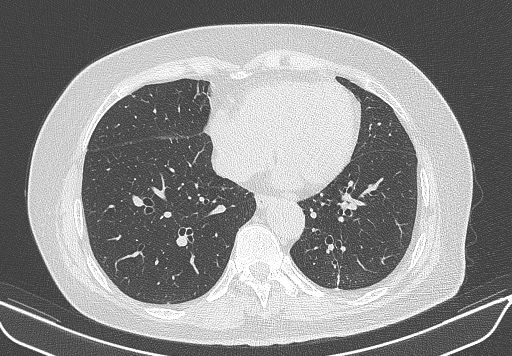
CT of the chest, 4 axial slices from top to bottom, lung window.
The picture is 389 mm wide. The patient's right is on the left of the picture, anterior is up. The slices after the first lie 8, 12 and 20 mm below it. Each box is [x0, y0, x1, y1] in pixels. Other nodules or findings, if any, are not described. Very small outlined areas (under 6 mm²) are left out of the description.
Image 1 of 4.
There is a nodule in the lower left lung, surrounded by aerated lung, toward the back, measuring about 8 by 5 mm on this slice. The tumor is larger on the slices below. Its bounding box is [336, 275, 342, 285].
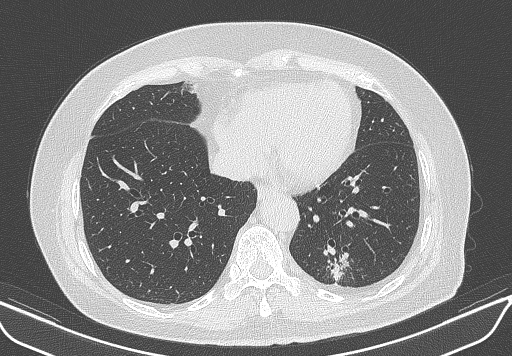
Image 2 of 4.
Nodule in the lower left lung, toward the back, about 2.0 x 1.3 cm in this plane.
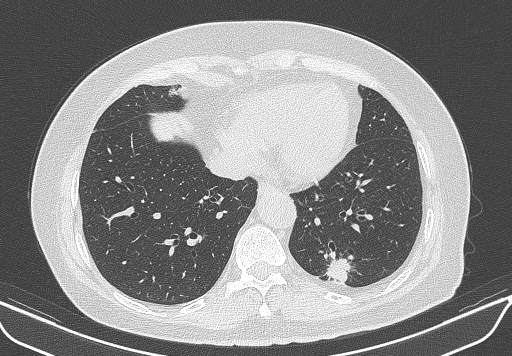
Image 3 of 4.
The solid nodule measures about 2.2 x 2.1 cm here.
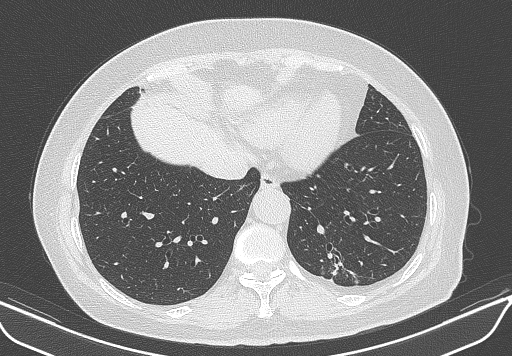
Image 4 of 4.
There is a nodule in the lower left lung, surrounded by aerated lung, posteriorly, measuring about 9 x 8 mm on this slice. The tumor is larger on the slices above. Location on the image: [333, 266, 343, 276].
Conclusion: The solid nodule measures 22 by 21 mm at its widest and spans 23 mm craniocaudally. Suspicious for primary lung cancer.